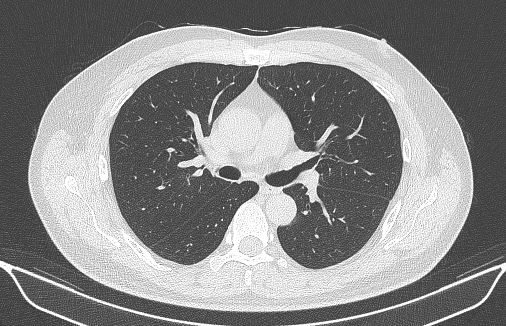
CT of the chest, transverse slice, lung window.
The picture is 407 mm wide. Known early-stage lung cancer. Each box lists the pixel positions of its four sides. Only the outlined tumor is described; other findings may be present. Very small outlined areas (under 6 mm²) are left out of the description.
A nodule is seen in the mid right lung, surrounded by aerated lung; it measures about 7 x 6 mm here. The tumor is larger on the slices below. It lies within left=184, top=174, right=189, bottom=180.